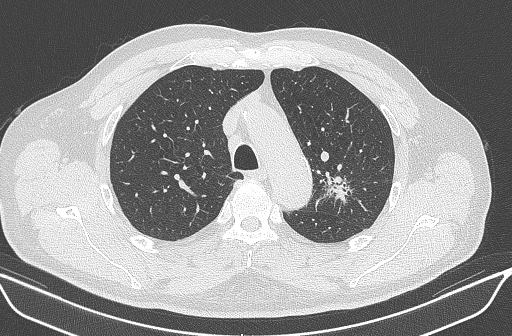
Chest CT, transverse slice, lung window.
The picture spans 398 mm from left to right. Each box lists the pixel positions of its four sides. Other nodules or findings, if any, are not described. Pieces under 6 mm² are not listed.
Description: Lesion within the left lung, with aerated lung around it, about 25 by 19 mm in this plane. It lies within left=324, top=176, right=351, bottom=204.
Impression: Concerning for primary lung cancer.